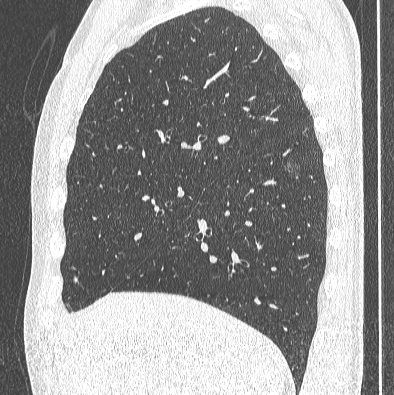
Thoracic CT, sagittal reformatted image through the right lung, lung window settings.
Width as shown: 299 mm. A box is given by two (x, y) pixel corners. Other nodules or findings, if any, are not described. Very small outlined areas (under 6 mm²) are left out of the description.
- Findings: This plane shows a nodule in the mid right lung, surrounded by aerated lung, toward the back, about 1.5 x 1.2 cm.
- Position: It lies within (286, 159)-(299, 175).
- Impression: Suspicious for primary lung cancer.